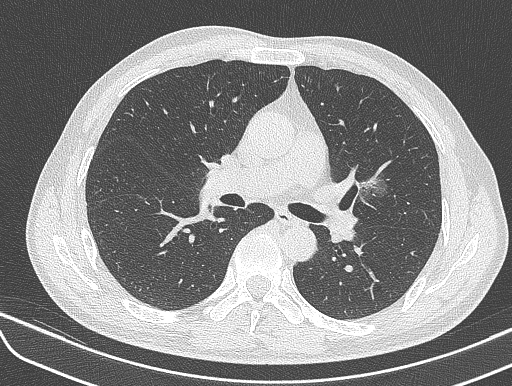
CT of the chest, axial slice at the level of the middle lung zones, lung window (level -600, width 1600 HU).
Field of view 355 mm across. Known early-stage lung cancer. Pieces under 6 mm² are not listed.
{"findings": "There is a ground-glass nodule in the mid left lung, surrounded by aerated lung, measuring about 22 by 17 mm on this slice.", "impression": "This is the known early-stage lung cancer."}